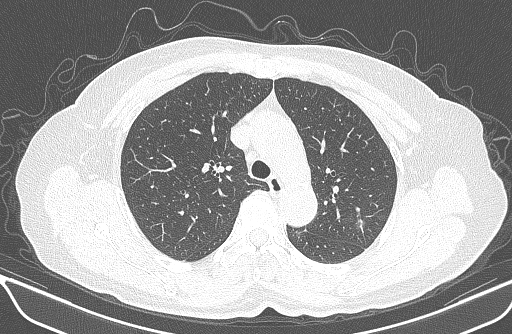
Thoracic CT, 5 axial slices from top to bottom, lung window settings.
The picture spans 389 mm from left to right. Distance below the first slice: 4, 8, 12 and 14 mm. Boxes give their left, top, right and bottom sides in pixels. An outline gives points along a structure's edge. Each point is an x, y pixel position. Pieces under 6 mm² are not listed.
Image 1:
A nodule is seen in the left lung, surrounded by aerated lung, posteriorly; it measures about 1.4 x 1.2 cm here. It lies within left=353, top=218, right=366, bottom=233.
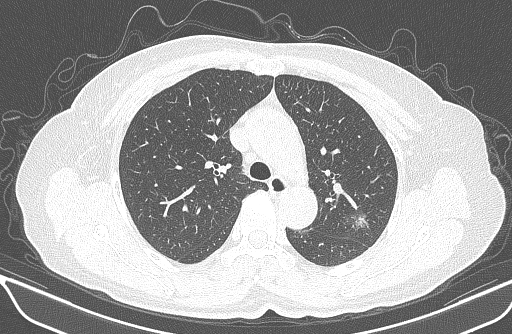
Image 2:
At this level it is about 2.0 x 1.7 cm. Its bounding box is left=347, top=209, right=368, bottom=233.
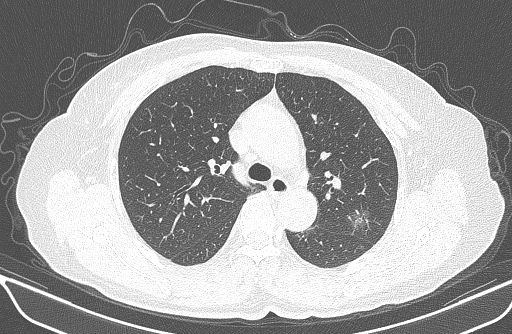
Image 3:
It measures about 2.1 x 1.8 cm on this slice. Position: left=349, top=209, right=374, bottom=231.
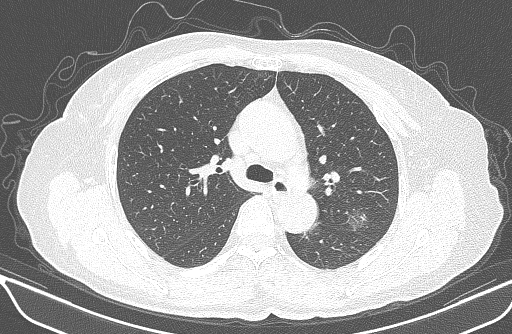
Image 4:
The nodule measures about 22 by 15 mm here. Position: left=348, top=209, right=373, bottom=231.
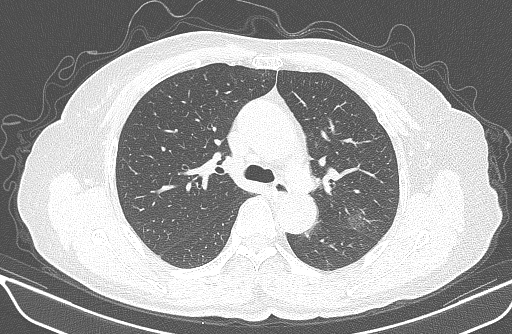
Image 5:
It measures about 20 by 13 mm on this slice. Its edge follows (362, 209) (364, 210) (367, 209) (369, 211) (369, 213) (365, 216) (367, 219) (363, 222) (363, 224) (358, 229) (354, 230) (352, 228) (353, 226) (349, 221) (350, 219) (349, 217) (351, 215) (354, 217) (359, 215).
Conclusion: Nodule measuring 21 by 18 mm on its widest slice and 19 mm from top to bottom, volume about 3.1 mL. Primary lung cancer should be considered.